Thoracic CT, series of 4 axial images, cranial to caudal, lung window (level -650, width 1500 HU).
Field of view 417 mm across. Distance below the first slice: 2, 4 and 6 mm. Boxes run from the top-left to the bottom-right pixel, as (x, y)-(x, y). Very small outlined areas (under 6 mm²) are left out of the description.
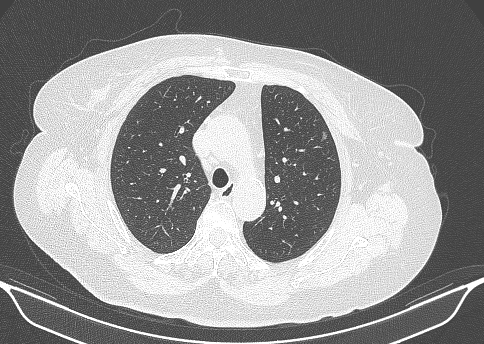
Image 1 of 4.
Nodule within the upper left lung, with aerated lung around it, about 1.5 x 1.3 cm in this plane. It lies within (318, 131)-(328, 147).
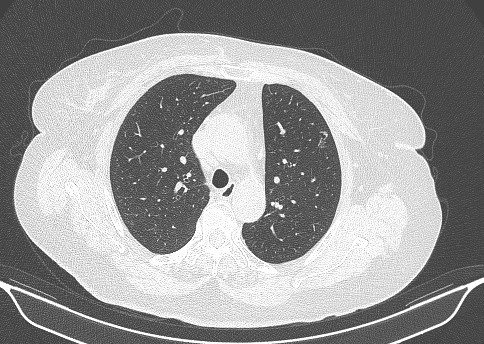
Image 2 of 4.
At this level it is about 1.8 x 1.5 cm. It lies within (315, 130)-(329, 148).
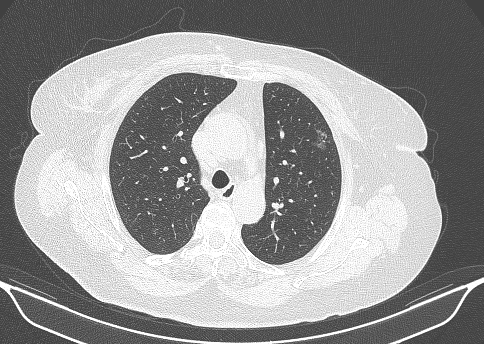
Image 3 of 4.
The nodule measures about 18 by 16 mm here. It lies within (312, 129)-(330, 149).
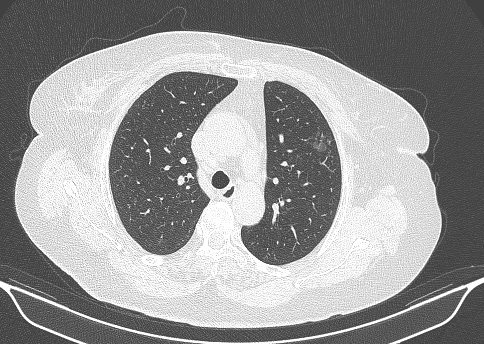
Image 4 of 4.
At this level it is about 19 x 16 mm. Position: (312, 130)-(330, 151).
IMPRESSION: Nodule measuring 18 x 16 mm on its widest slice and 12 mm from top to bottom, volume about 1.6 mL. Suspicious for primary lung cancer.